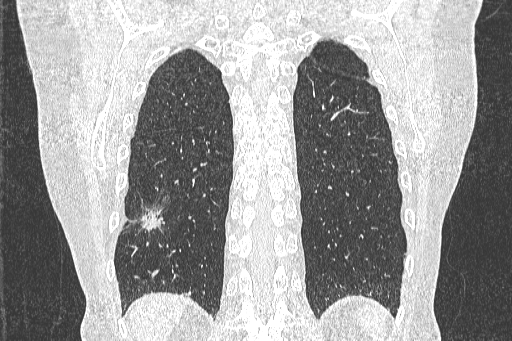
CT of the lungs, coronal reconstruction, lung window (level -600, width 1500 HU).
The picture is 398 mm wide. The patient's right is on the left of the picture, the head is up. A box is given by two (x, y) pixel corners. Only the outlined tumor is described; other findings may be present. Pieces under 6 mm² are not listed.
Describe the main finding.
This plane shows a nodule in the lower right lung, surrounded by aerated lung, about 2.6 x 2.2 cm. Primary lung cancer should be considered.
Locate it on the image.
Its bounding box is (139, 203)-(164, 231).